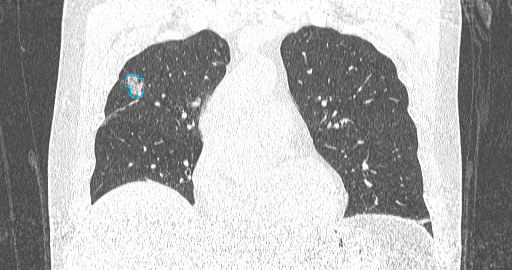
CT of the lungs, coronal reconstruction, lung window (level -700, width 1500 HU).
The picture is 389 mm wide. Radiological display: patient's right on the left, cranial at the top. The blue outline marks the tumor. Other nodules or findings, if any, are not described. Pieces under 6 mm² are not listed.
Nodule in the right lung, surrounded by aerated lung, about 1.9 x 1.4 cm in this plane. Concerning for primary lung cancer.